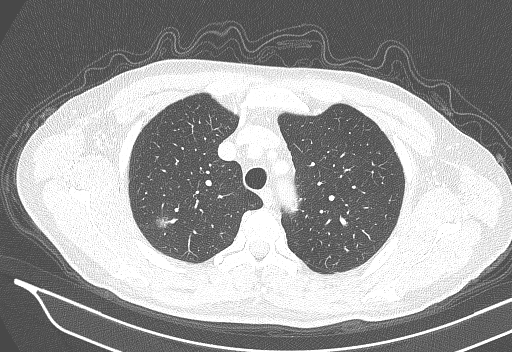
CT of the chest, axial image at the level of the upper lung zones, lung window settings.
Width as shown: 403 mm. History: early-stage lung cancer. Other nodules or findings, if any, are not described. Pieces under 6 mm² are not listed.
- Findings: There is a nodule within the upper right lung, with aerated lung around it, toward the back, measuring about 15 by 13 mm on this slice.
- Impression: In keeping with the known early-stage lung cancer.